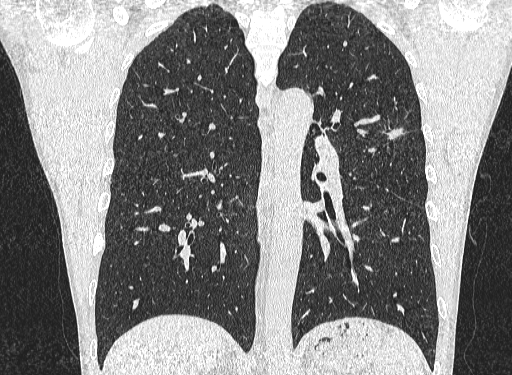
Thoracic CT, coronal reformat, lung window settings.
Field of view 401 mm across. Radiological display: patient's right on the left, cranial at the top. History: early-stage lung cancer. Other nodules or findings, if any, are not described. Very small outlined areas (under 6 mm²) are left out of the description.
A nodule is seen in the left lung, surrounded by aerated lung; it measures about 19 by 14 mm here. This is the known early-stage lung cancer.